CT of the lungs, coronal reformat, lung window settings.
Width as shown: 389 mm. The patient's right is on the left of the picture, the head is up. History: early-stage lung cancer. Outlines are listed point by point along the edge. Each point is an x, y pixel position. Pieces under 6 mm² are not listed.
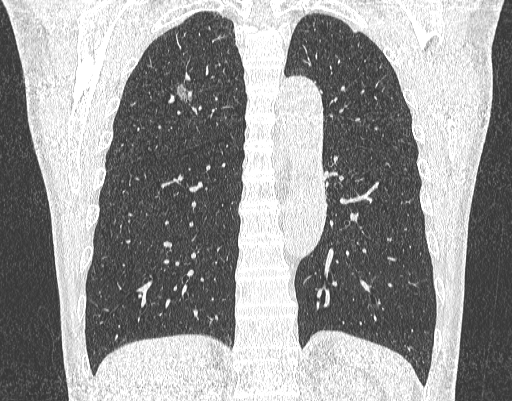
Description: Nodule in the upper right lung, surrounded by aerated lung, about 1.7 x 1.4 cm in this plane. Its outline runs through (178, 86) (185, 86) (186, 88) (187, 87) (193, 88) (192, 100) (190, 103) (187, 100) (184, 103) (176, 94).
IMPRESSION: In keeping with the known early-stage lung cancer.